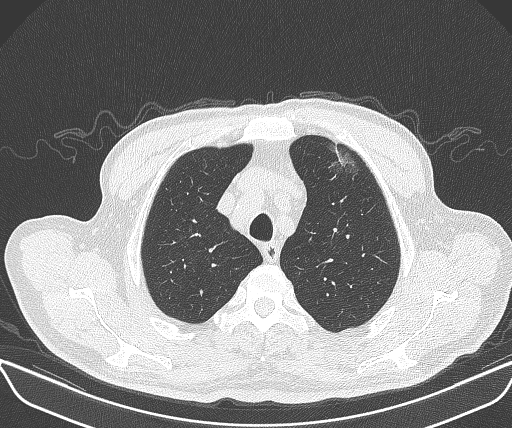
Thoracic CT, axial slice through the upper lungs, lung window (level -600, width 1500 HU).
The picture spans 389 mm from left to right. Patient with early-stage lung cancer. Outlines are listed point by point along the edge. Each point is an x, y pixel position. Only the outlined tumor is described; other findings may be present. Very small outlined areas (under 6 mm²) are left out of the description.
- Findings: There is a lesion within the upper left lung, with aerated lung around it, anteriorly, measuring about 3.0 x 1.8 cm on this slice.
- Position: Its outline runs through (330, 144) (343, 151) (340, 156) (341, 157) (346, 153) (349, 154) (356, 164) (353, 168) (358, 169) (355, 169) (354, 172) (347, 177) (345, 177) (342, 172) (337, 173) (334, 171) (331, 164) (337, 159) (333, 153) (331, 154) (329, 152) (330, 149) (328, 146).
- Impression: In keeping with the known early-stage lung cancer.